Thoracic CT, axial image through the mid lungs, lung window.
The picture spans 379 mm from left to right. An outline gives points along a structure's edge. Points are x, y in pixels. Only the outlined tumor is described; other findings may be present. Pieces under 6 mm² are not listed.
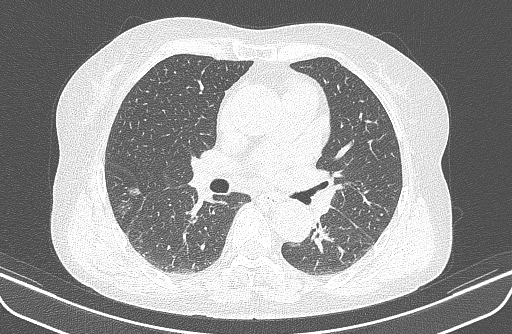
On this image: There is a nodule in the mid right lung, surrounded by aerated lung, measuring about 9 x 7 mm on this slice. The tumor is larger on the slices above. Its edge follows 132,188 134,189 137,188 140,194 138,196 135,196 130,191.